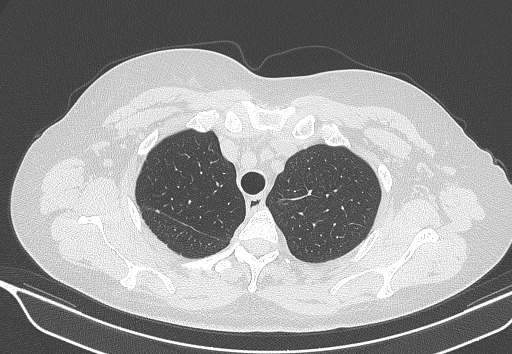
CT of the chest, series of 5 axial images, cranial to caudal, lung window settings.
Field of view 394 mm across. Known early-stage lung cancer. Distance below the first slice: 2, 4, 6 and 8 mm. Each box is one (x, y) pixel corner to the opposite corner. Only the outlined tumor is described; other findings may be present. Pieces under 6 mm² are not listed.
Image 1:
A nodule is seen within the upper left lung; it measures about 7 x 6 mm here. This slice lies near the upper end of the tumor. Its bounding box is (291, 196) to (299, 204).
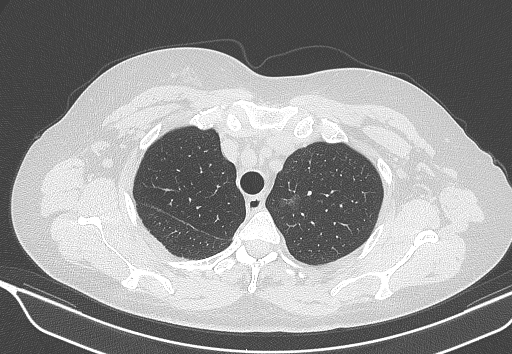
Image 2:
At this level it is about 17 by 12 mm.
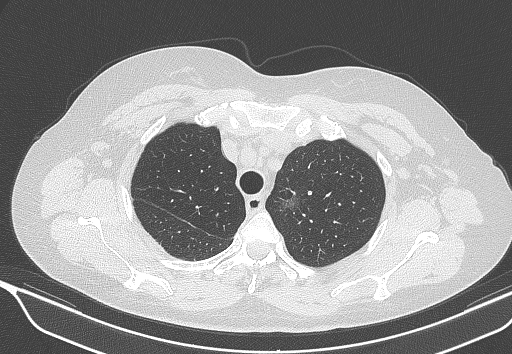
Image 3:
The nodule measures about 1.9 x 1.4 cm here.
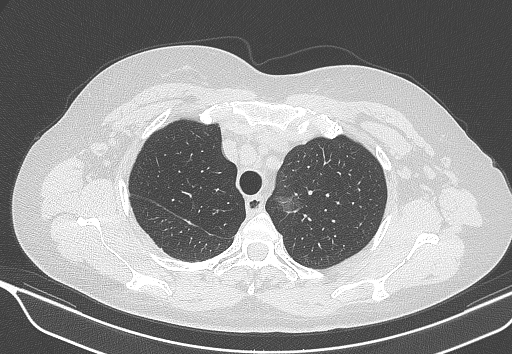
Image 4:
At this level it is about 1.9 x 1.4 cm.
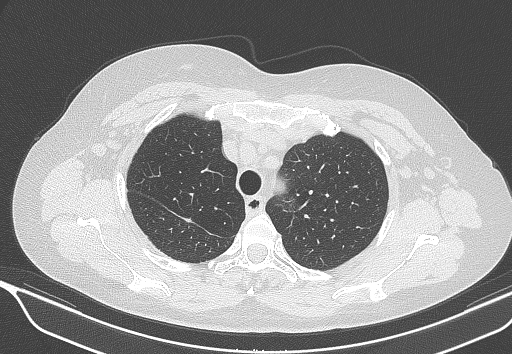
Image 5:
It measures about 17 x 12 mm on this slice.
Conclusion: The nodule measures 19 x 14 mm at its widest and spans 10 mm craniocaudally. In keeping with the known early-stage lung cancer.